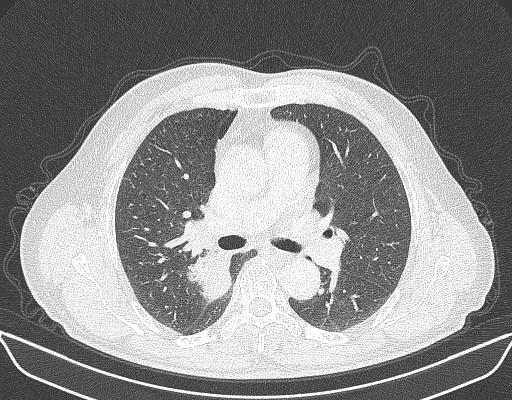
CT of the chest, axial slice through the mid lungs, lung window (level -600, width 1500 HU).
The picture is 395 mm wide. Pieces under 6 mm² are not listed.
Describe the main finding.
This slice shows a solid mass in the mid right lung, toward the back, about 44 by 41 mm. Primary lung cancer should be considered.